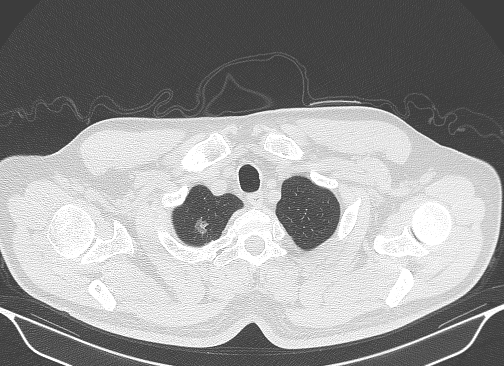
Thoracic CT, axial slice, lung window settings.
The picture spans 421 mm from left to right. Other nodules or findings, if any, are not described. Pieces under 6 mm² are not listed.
FINDINGS: There is a nodule within the upper right lung, with aerated lung around it, measuring about 18 by 14 mm on this slice.
IMPRESSION: Suspicious for primary lung cancer.